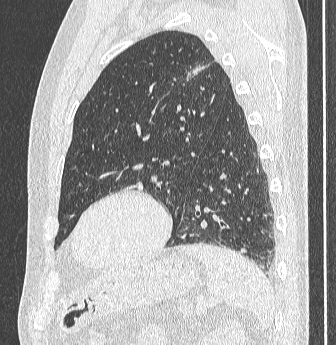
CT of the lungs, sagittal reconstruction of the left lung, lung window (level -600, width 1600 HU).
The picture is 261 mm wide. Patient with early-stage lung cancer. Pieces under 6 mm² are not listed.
Description: There is a lesion in the upper left lung, surrounded by aerated lung, toward the back, measuring about 16 x 9 mm on this plane. This plane passes near the tumor's edge.